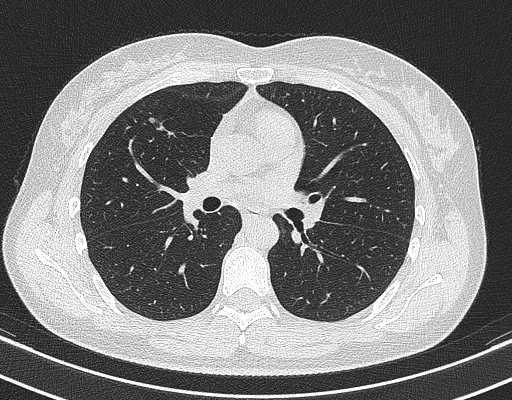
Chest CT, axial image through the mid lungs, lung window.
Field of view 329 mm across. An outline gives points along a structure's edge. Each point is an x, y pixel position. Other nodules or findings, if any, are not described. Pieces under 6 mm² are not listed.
- Findings: There is a nodule in the mid right lung, surrounded by aerated lung, anteriorly, measuring about 15 x 7 mm on this slice.
- Position: Its edge follows 160,126 168,128 170,131 173,132 179,130 180,133 177,137 170,138 161,133 159,130.
- Impression: Suspicious for primary lung cancer.